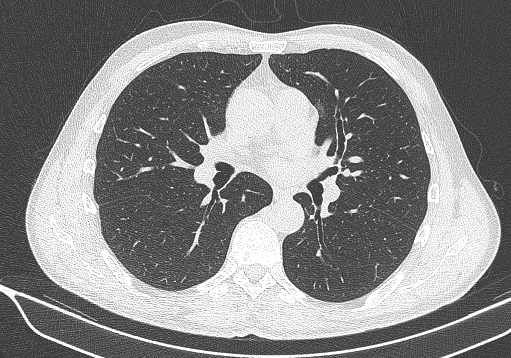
CT of the chest, transverse slice, lung window (level -600, width 1500 HU).
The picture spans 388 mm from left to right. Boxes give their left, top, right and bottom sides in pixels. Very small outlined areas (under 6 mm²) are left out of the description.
FINDINGS: This slice shows a nodule in the mid left lung, toward the front, about 14 by 9 mm. Its bounding box is left=315, top=102, right=329, bottom=116.
Conclusion: Concerning for primary lung cancer.